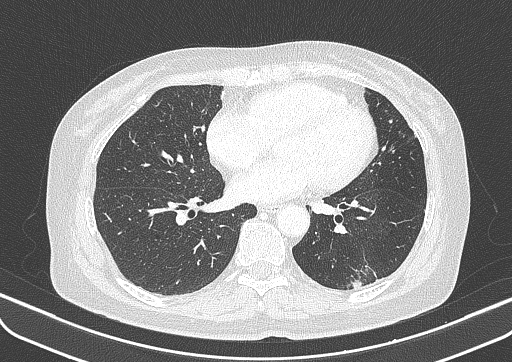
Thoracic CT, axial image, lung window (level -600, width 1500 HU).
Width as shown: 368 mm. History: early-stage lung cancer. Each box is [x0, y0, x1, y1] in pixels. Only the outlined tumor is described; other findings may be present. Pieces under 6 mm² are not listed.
Description: This slice shows a lesion in the left lung, toward the back, about 7 x 4 mm. This slice lies near the lower end of the tumor. Position: [356, 280, 365, 285].